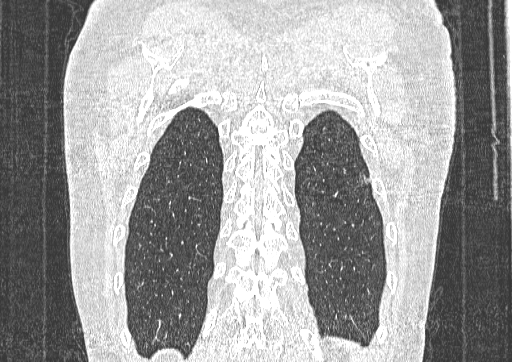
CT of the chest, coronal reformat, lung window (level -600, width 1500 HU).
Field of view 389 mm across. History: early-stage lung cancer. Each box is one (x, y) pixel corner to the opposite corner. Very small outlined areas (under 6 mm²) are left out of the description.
{"findings": "This plane shows a nodule in the mid left lung, about 12 x 10 mm.", "position": "(357, 174) to (371, 187).", "impression": "This is the known early-stage lung cancer."}